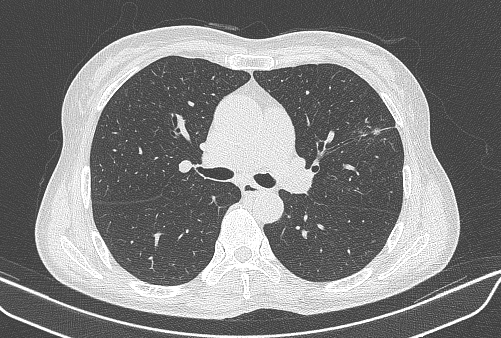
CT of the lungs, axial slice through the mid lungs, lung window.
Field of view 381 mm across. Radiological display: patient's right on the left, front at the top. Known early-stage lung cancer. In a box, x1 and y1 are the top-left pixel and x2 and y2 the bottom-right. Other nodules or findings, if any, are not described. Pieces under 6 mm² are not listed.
FINDINGS: Two separate areas of tumor are outlined on this slice. The tumor lies within the mid left lung, with aerated lung around it. Part 1 measures about 16 x 9 mm. Part 2 measures about 5 by 5 mm. This slice lies near the upper end of the tumor. Part 1. Location on the image: x1=362 y1=129 x2=381 y2=139. Part 2. Location on the image: x1=355 y1=130 x2=360 y2=135.